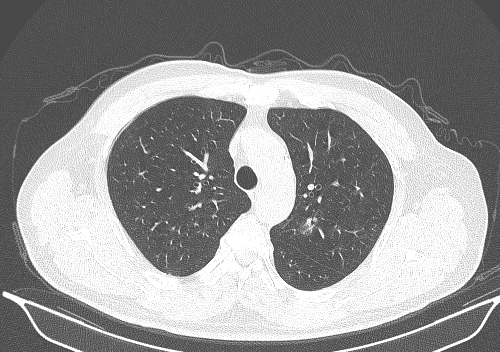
Chest CT, axial image through the upper lungs, lung window (level -700, width 1500 HU).
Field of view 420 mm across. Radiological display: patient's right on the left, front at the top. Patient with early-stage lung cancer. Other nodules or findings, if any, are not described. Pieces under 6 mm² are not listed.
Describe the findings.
This slice shows a nodule within the upper left lung, with aerated lung around it, about 2.0 x 1.8 cm. In keeping with the known early-stage lung cancer.